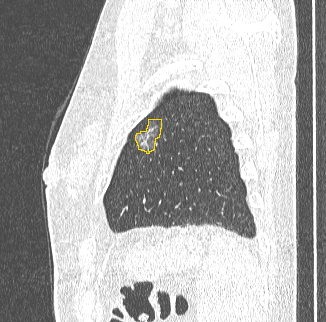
CT of the chest, sagittal reformatted image through the left lung, lung window.
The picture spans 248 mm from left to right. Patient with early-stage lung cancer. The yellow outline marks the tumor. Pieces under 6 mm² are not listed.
Description: This plane shows a nodule within the mid left lung, with aerated lung around it, about 27 x 17 mm.
Summary: In keeping with the known early-stage lung cancer.